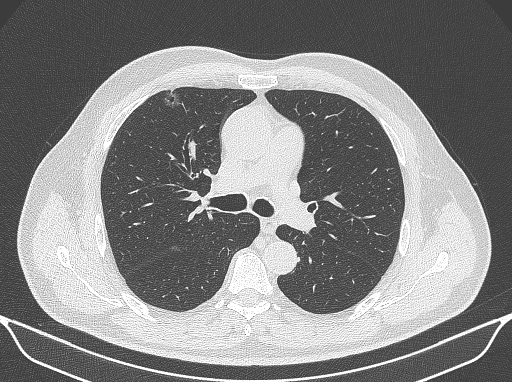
CT of the chest, axial slice, lung window settings.
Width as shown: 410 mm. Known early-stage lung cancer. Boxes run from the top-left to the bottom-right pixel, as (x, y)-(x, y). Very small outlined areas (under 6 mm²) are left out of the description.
There is a nodule within the mid right lung, toward the front, measuring about 1.4 x 1.4 cm on this slice. Location on the image: (164, 91)-(181, 107). In keeping with the known early-stage lung cancer.